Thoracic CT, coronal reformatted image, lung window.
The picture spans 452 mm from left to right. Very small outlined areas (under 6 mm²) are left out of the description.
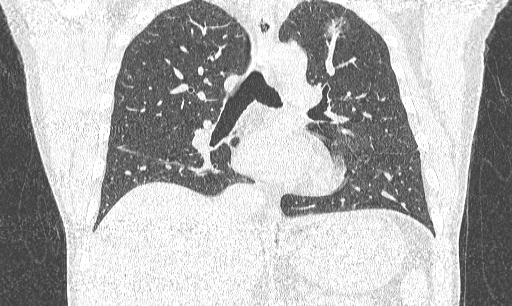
{"findings": "This plane shows a nodule in the upper left lung, surrounded by aerated lung, about 28 x 24 mm.", "impression": "Primary lung cancer should be considered."}